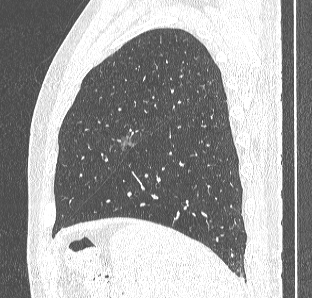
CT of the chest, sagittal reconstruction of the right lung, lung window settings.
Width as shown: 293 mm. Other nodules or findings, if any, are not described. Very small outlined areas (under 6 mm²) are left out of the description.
Findings: This plane shows a pure ground-glass nodule in the mid right lung, surrounded by aerated lung, about 1.6 x 1.2 cm.
Conclusion: Concerning for primary lung cancer.